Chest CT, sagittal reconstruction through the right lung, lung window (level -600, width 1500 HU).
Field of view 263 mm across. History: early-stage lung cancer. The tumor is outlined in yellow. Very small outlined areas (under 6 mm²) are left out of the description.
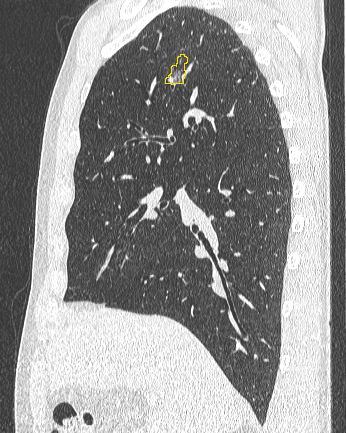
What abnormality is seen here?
There is a nodule within the upper right lung, with aerated lung around it, measuring about 2.5 x 1.3 cm on this plane. In keeping with the known early-stage lung cancer.